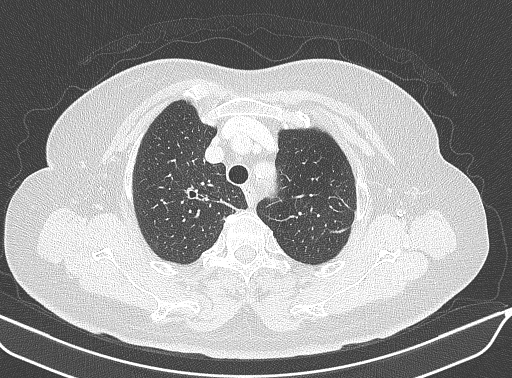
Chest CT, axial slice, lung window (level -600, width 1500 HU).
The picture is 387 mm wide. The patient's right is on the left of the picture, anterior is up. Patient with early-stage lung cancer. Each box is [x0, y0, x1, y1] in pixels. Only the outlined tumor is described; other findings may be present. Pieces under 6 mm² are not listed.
Findings: Two separate areas of tumor are outlined on this slice. The tumor lies within the upper left lung, with aerated lung around it, toward the back. Part 1 measures about 10 x 6 mm. Part 2 measures about 9 x 7 mm. The tumor is larger on the slices below. Part 1. Position: [320, 211, 326, 223]. Part 2. Its bounding box is [328, 214, 338, 221].